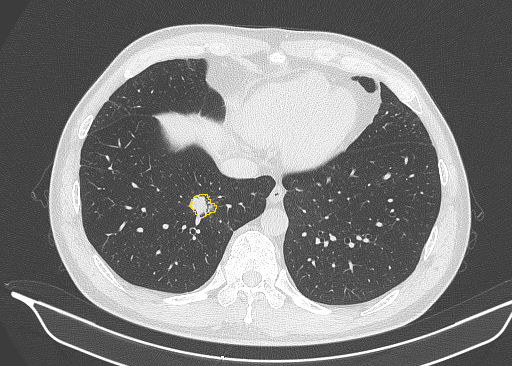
CT of the lungs, axial slice, lung window (level -600, width 1600 HU).
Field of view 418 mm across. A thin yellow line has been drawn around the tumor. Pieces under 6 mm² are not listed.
FINDINGS: This slice shows a lesion within the lower right lung, about 2.1 x 1.9 cm.
Impression: Primary lung cancer should be considered.